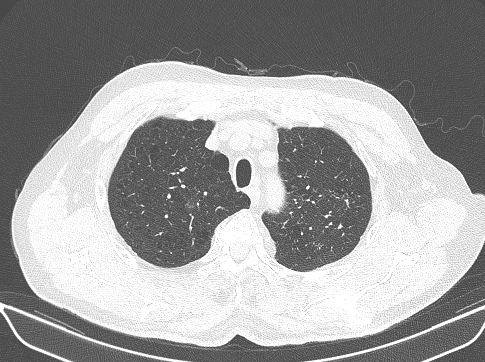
Chest CT, axial slice, lung window settings.
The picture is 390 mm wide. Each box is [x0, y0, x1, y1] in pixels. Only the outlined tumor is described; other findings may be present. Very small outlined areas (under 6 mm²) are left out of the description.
FINDINGS: There is a nodule within the upper right lung, with aerated lung around it, measuring about 10 by 8 mm on this slice. The tumor is larger on the slices above. Its bounding box is [186, 202, 196, 210].